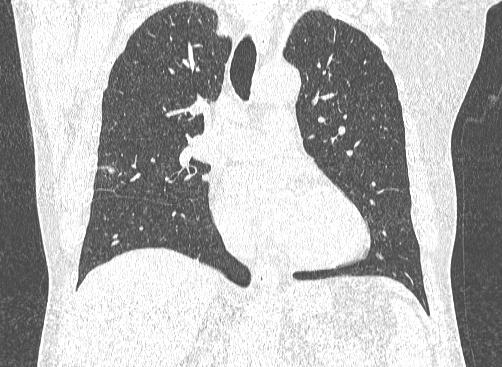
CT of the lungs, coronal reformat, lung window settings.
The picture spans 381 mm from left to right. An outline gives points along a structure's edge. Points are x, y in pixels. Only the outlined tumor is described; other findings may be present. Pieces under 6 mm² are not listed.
Nodule in the mid right lung, surrounded by aerated lung, about 9 x 5 mm in this plane. This plane passes near the tumor's edge. Its edge follows (107, 167) (108, 170) (110, 168) (110, 170) (115, 171) (115, 173) (112, 174) (107, 173) (106, 171).